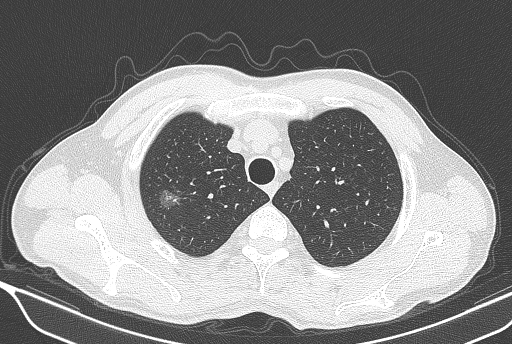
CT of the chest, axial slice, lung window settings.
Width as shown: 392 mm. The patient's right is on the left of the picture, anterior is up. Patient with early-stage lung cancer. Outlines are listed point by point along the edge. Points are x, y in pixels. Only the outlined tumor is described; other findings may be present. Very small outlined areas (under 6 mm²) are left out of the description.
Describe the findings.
A nodule is seen within the upper right lung, with aerated lung around it; it measures about 19 by 13 mm here. In keeping with the known early-stage lung cancer.
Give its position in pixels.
Its edge follows (166, 190) (178, 196) (180, 199) (179, 204) (180, 207) (177, 207) (176, 205) (173, 208) (167, 208) (161, 203) (160, 195).